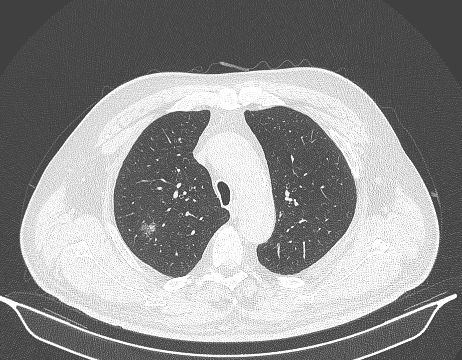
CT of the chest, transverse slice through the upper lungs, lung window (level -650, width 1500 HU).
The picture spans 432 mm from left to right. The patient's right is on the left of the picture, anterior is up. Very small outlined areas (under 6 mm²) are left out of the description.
On this image: There is a nodule within the upper right lung, with aerated lung around it, toward the back, measuring about 18 by 16 mm on this slice.
Summary: Primary lung cancer should be considered.